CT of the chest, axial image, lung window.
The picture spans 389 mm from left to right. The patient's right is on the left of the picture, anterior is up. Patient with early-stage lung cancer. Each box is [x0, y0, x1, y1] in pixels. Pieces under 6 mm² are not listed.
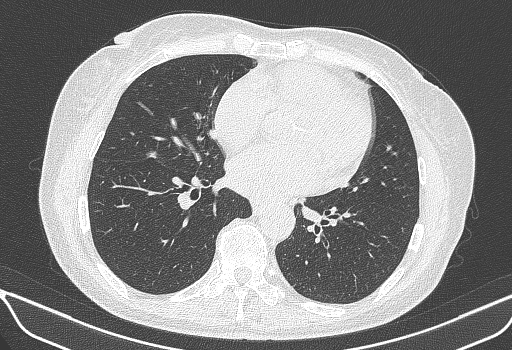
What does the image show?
Nodule in the right lung, surrounded by aerated lung, about 12 x 9 mm in this plane. In keeping with the known early-stage lung cancer.
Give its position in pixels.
Position: [146, 150, 159, 160].